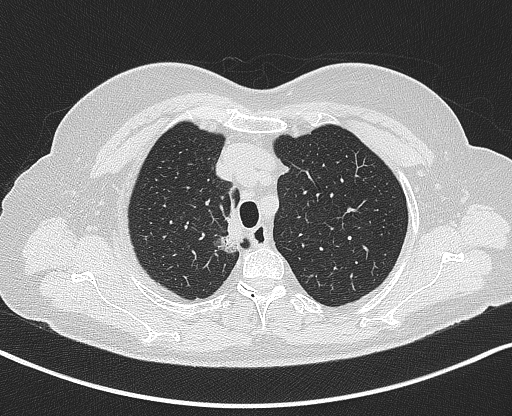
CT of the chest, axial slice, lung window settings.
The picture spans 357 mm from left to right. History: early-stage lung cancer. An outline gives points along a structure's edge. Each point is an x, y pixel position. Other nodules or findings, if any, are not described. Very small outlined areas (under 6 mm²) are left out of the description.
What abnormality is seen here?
There is a solid mass in the upper right lung, measuring about 31 by 23 mm on this slice. In keeping with the known early-stage lung cancer.
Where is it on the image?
Its edge follows 228,213 235,215 244,238 241,244 239,245 239,250 235,252 236,256 231,256 229,254 225,254 224,252 220,252 216,249 213,244 214,241 220,236 225,236 230,229 230,215.